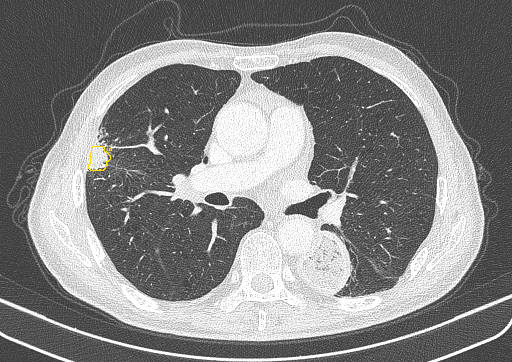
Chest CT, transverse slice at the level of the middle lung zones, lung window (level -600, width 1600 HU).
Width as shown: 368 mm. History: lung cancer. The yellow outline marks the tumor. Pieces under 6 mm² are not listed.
- Findings: This slice shows a lesion in the mid right lung, about 18 x 15 mm. This slice lies near the lower end of the tumor.